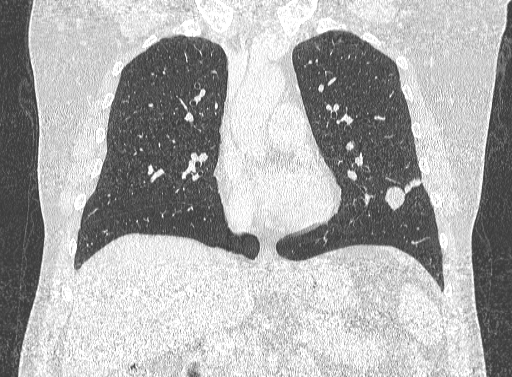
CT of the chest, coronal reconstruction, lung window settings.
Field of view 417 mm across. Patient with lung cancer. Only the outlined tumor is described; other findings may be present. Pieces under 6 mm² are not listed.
This plane shows a mass in the left lung, surrounded by aerated lung, about 32 by 22 mm. Only the margin of the tumor lies in this plane.